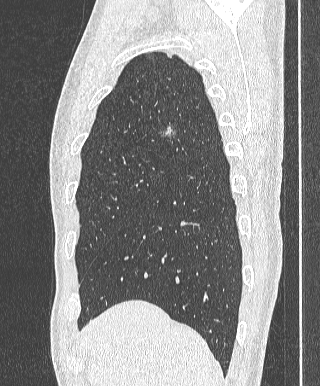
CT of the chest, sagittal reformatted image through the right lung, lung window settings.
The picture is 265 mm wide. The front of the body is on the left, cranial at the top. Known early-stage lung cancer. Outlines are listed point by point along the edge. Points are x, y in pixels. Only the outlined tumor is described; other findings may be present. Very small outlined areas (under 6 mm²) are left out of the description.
FINDINGS: A nodule is seen within the mid right lung, with aerated lung around it; it measures about 18 x 15 mm here. Its edge follows 165,124 171,124 172,126 178,127 179,132 176,137 169,140 167,139 163,140 160,138 160,135.
Summary: This is the known early-stage lung cancer.